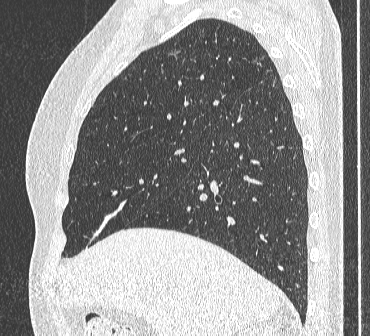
Chest CT, sagittal reconstruction of the right lung, lung window settings.
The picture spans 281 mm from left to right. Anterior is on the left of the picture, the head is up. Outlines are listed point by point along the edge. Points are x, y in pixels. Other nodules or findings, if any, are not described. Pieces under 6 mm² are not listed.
There is a nodule in the upper right lung, surrounded by aerated lung, measuring about 1.2 x 1.0 cm on this plane. Its edge follows 176,47 181,47 181,53 177,54 178,57 177,60 169,56 169,51 172,51. Primary lung cancer should be considered.